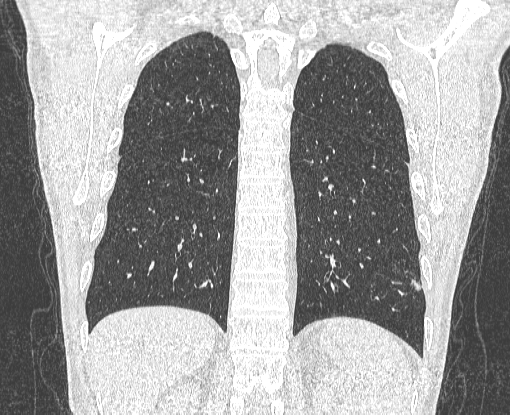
CT of the lungs, coronal reconstruction, lung window (level -600, width 1600 HU).
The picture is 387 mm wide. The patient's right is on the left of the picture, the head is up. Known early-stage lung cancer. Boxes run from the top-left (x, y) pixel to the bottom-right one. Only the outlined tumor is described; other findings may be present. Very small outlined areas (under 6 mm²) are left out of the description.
The outlined tumor is cut in two separate parts on this plane. The tumor lies in the lower left lung. Part 1 measures about 8 x 6 mm. Part 2 measures about 6 by 4 mm. Only the margin of the tumor lies in this plane. Part 1. Location on the image: (415, 283) to (422, 291). Part 2. Position: (409, 279) to (414, 285).